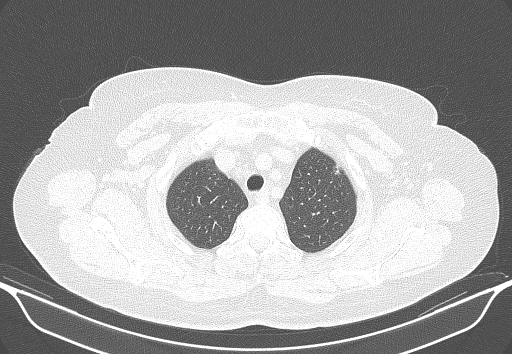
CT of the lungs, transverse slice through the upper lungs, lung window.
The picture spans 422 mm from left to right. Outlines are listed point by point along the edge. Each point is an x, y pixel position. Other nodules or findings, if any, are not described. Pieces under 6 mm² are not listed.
- Findings: A nodule is seen in the upper left lung, toward the front; it measures about 12 x 8 mm here.
- Position: Its edge follows 333,167 335,168 337,167 339,169 339,172 342,174 342,177 336,177 335,174 333,176 336,172 334,171.
- Impression: Concerning for primary lung cancer.